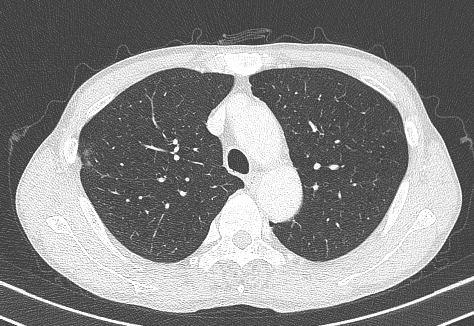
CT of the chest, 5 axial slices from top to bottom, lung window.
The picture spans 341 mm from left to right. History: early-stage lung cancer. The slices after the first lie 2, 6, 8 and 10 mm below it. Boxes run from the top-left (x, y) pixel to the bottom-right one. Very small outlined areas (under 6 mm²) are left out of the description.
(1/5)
There is a nodule within the upper right lung, with aerated lung around it, measuring about 12 by 9 mm on this slice. This slice lies near the upper end of the tumor. Position: (84, 152) to (94, 165).
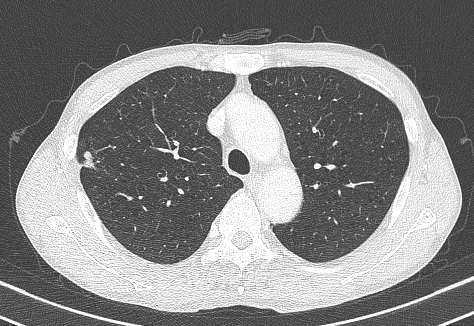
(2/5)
The nodule measures about 15 by 13 mm here. Its bounding box is (82, 150) to (98, 168).
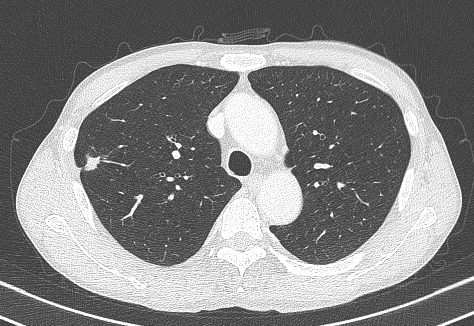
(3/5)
At this level it is about 20 by 14 mm. It lies within (84, 154) to (108, 172).
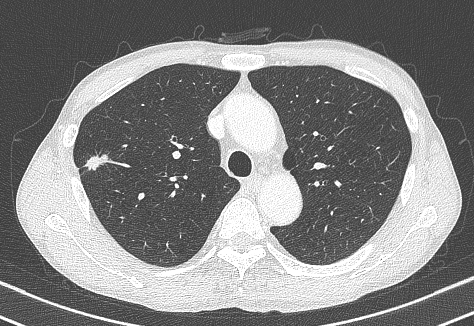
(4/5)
At this level it is about 20 by 12 mm. Its bounding box is (85, 155) to (108, 171).
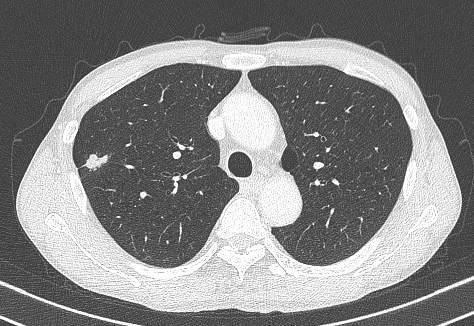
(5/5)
There is a nodule in the right lung, surrounded by aerated lung, measuring about 1.7 x 1.2 cm on this slice. Location on the image: (86, 154) to (107, 169).
Conclusion: The nodule measures 20 by 14 mm at its widest and spans 15 mm craniocaudally. In keeping with the known early-stage lung cancer.